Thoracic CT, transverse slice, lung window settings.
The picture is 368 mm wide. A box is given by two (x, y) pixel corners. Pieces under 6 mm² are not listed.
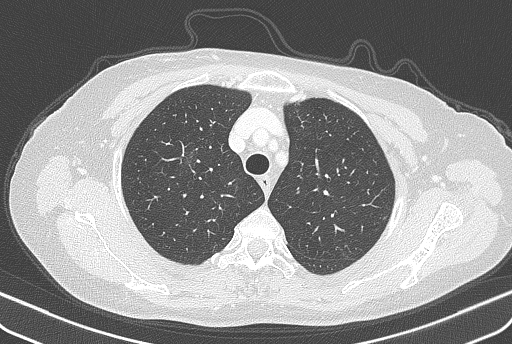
Description: There is a nodule in the upper right lung, surrounded by aerated lung, measuring about 12 by 10 mm on this slice. Location on the image: (185, 153)-(197, 166).
Impression: Concerning for primary lung cancer.